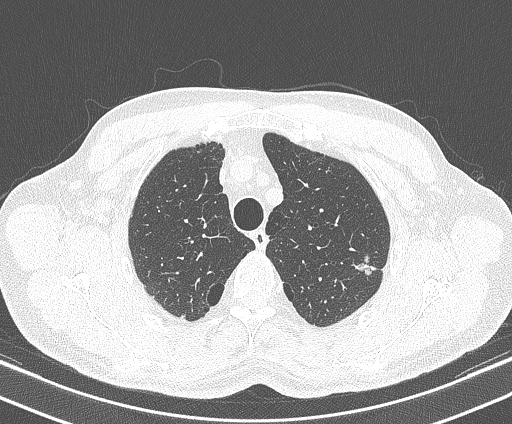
Thoracic CT, axial image through the upper lungs, lung window (level -700, width 1500 HU).
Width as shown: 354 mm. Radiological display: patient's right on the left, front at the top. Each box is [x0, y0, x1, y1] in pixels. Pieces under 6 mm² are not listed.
Description: Nodule within the upper left lung, with aerated lung around it, about 1.5 x 1.4 cm in this plane. It lies within [356, 255, 376, 275].
Summary: Primary lung cancer should be considered.